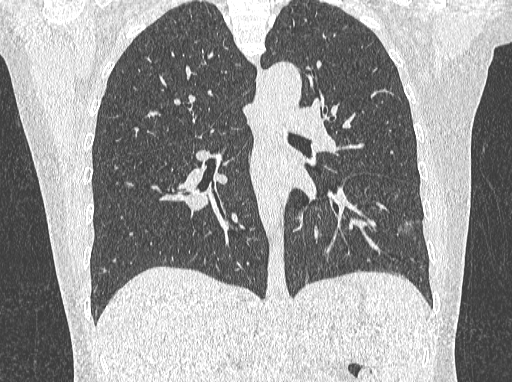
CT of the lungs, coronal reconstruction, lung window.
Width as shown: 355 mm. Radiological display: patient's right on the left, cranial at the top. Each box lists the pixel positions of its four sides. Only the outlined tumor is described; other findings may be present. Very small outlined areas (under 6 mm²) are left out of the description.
FINDINGS: Nodule within the lower left lung, with aerated lung around it, about 1.5 x 1.2 cm in this plane. It lies within left=396, top=218, right=412, bottom=233.
IMPRESSION: Concerning for primary lung cancer.